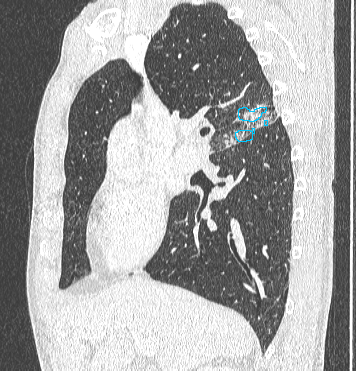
Chest CT, sagittal reconstruction through the right lung, lung window settings.
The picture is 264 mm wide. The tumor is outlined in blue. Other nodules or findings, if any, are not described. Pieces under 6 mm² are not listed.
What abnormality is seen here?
Two separate areas of tumor are outlined on this plane. The tumor lies within the right lung, toward the back. Part 1 measures about 21 by 11 mm. Part 2 measures about 12 by 9 mm. Only the margin of the tumor lies in this plane.